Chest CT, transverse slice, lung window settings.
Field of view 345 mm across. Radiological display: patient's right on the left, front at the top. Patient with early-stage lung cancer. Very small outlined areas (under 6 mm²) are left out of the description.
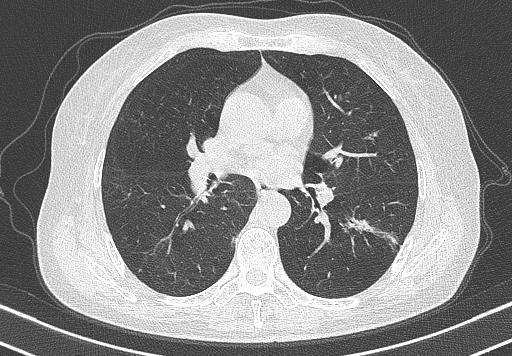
{"findings": "Solid nodule within the mid left lung, with aerated lung around it, toward the back, about 19 x 15 mm in this plane.", "impression": "This is the known early-stage lung cancer."}